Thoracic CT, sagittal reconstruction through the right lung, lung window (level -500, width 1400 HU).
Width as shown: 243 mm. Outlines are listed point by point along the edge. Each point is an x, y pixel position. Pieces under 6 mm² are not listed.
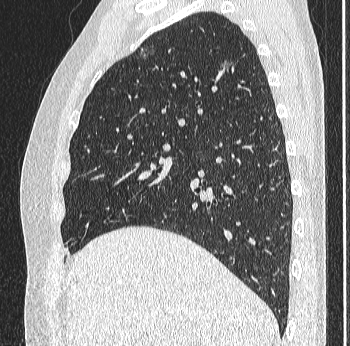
There is a nodule within the upper right lung, with aerated lung around it, toward the front, measuring about 10 by 8 mm on this plane. Only the margin of the tumor lies in this plane. Outline: 140,48 150,50 151,55 149,55 148,57 142,57.